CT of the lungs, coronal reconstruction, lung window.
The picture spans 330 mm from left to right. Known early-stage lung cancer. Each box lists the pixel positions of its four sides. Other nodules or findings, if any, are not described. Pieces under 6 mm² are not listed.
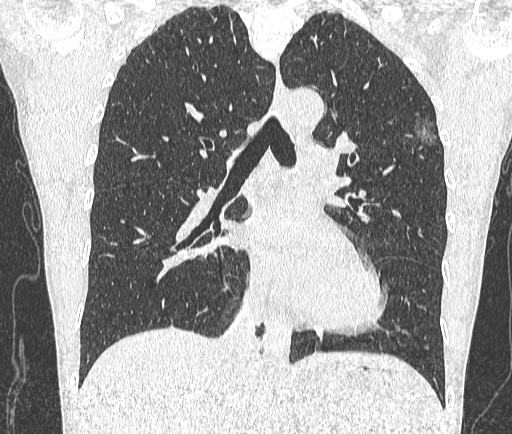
On this image: Nodule within the left lung, about 20 x 14 mm in this plane. It lies within left=415, top=116, right=436, bottom=145.
Summary: In keeping with the known early-stage lung cancer.